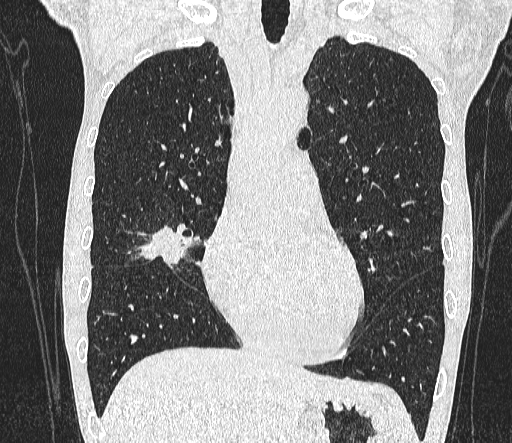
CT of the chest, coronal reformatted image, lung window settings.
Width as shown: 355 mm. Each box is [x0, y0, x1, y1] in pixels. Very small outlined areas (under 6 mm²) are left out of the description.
{"findings": "Solid mass in the right lung, surrounded by aerated lung, about 35 by 31 mm in this plane.", "position": "[135, 228, 182, 270].", "impression": "Suspicious for primary lung cancer."}